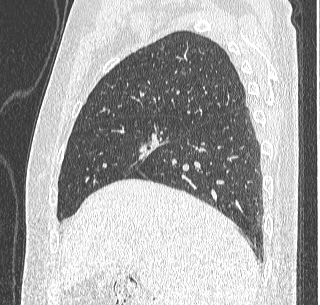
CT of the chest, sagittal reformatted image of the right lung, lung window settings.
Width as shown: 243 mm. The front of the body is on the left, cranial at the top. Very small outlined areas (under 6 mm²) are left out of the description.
There is a nodule within the right lung, with aerated lung around it, measuring about 28 x 16 mm on this plane. Suspicious for primary lung cancer.